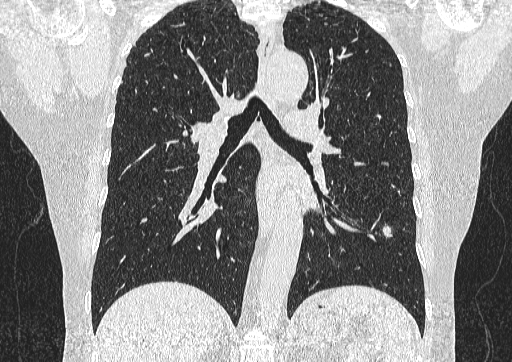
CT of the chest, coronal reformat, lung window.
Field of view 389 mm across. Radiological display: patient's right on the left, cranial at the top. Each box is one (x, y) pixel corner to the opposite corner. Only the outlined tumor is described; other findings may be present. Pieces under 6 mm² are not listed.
- Findings: This plane shows a solid nodule in the lower left lung, surrounded by aerated lung, about 10 x 8 mm.
- Position: (383, 225) to (390, 236).
- Impression: Concerning for primary lung cancer.